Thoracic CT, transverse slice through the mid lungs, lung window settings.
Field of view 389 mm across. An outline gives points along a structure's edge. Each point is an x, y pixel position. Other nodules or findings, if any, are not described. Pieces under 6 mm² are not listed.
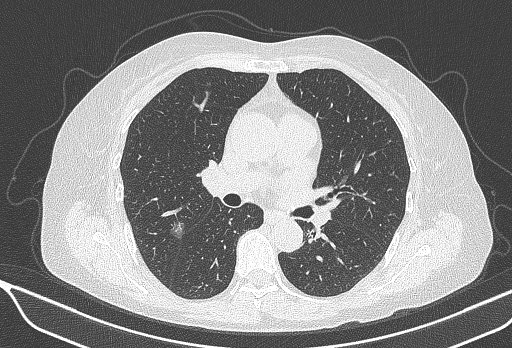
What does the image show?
This slice shows a pure ground-glass nodule in the mid right lung, surrounded by aerated lung, posteriorly, about 15 by 12 mm. Primary lung cancer should be considered.
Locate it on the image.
Its outline runs through 177,221 179,222 181,221 185,225 184,229 185,232 183,236 178,239 172,237 170,234 172,227 171,224.